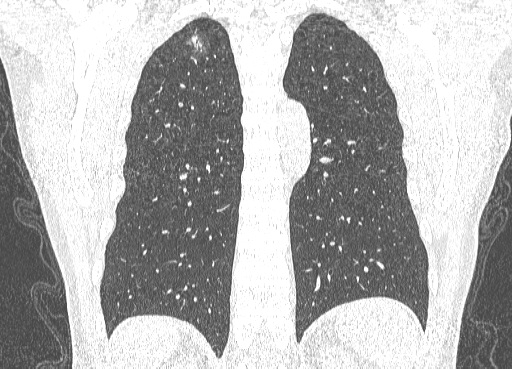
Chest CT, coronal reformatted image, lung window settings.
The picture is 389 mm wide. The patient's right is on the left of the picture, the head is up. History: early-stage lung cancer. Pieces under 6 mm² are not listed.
Description: There is a nodule in the upper right lung, surrounded by aerated lung, measuring about 2.1 x 1.9 cm on this plane.
Impression: This is the known early-stage lung cancer.